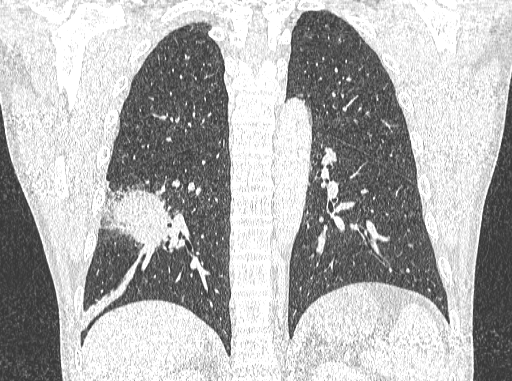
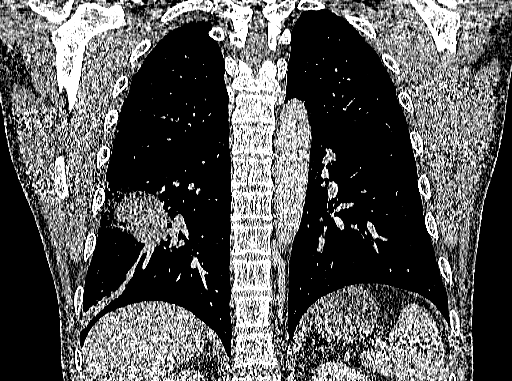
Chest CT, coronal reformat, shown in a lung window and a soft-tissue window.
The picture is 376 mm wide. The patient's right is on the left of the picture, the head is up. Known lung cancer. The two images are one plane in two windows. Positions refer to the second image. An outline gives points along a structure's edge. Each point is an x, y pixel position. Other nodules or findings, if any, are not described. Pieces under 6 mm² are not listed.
On this image: Solid mass in the right lung, about 51 by 41 mm in this plane. It has a median attenuation of about 30 HU. Outline: (124, 187) (152, 187) (155, 189) (156, 194) (162, 199) (164, 210) (169, 214) (169, 220) (173, 226) (172, 232) (169, 235) (162, 235) (161, 233) (161, 240) (158, 243) (155, 241) (151, 245) (136, 244) (130, 231) (121, 228) (112, 220) (113, 207) (119, 199) (119, 189).
Summary: This is the known lung cancer.